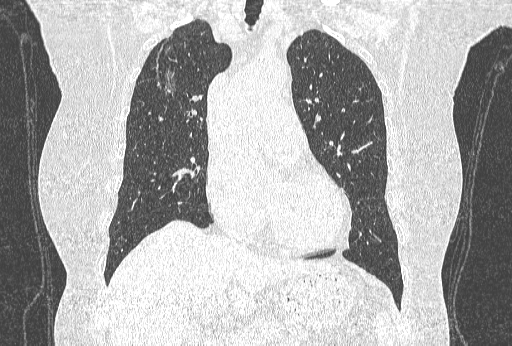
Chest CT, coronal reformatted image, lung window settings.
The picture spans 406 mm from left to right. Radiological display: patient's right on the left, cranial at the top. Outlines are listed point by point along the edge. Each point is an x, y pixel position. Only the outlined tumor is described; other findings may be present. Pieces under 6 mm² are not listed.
Description: A nodule is seen in the upper right lung, surrounded by aerated lung; it measures about 23 by 12 mm here. Only the margin of the tumor lies in this plane. Its outline runs through 168,69 172,69 175,74 174,81 176,83 176,86 173,96 171,96 169,94 167,96 165,95 165,90 162,83 163,79 165,78 165,72.